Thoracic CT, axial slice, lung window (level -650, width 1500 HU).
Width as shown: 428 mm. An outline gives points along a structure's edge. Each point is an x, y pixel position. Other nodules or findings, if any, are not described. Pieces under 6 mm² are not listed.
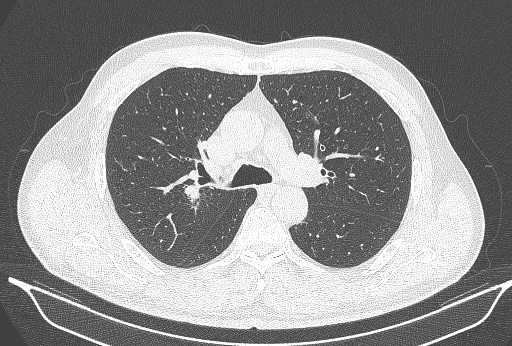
FINDINGS: A solid nodule is seen in the right lung, surrounded by aerated lung; it measures about 1.8 x 1.8 cm here. Outline: (189, 185) (191, 186) (199, 185) (202, 188) (201, 190) (202, 195) (200, 196) (201, 197) (200, 201) (196, 204) (189, 203) (188, 199) (184, 196) (187, 195) (184, 192) (185, 187).
Conclusion: Concerning for primary lung cancer.